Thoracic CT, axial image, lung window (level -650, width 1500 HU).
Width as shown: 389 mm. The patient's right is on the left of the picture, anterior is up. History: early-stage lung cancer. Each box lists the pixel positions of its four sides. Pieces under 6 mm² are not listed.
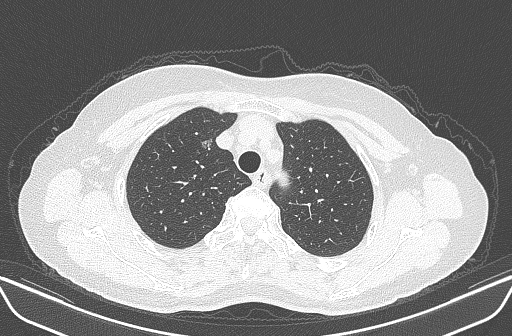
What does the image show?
There is a nodule within the upper right lung, with aerated lung around it, anteriorly, measuring about 9 x 8 mm on this slice. In keeping with the known early-stage lung cancer.
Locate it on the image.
Position: left=201, top=139, right=212, bottom=148.